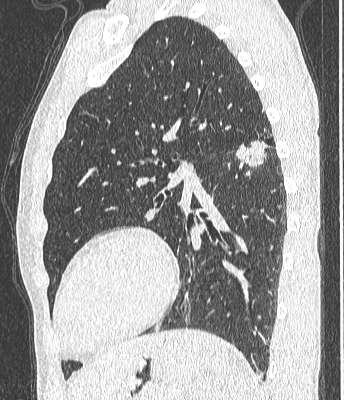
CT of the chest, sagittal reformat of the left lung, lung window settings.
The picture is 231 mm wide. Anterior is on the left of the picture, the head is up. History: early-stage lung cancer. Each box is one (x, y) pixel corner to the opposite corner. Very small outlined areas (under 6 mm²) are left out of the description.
On this image: A solid nodule is seen in the mid left lung, surrounded by aerated lung, toward the back; it measures about 25 by 21 mm here. Position: (235, 138) to (269, 169).
Impression: This is the known early-stage lung cancer.